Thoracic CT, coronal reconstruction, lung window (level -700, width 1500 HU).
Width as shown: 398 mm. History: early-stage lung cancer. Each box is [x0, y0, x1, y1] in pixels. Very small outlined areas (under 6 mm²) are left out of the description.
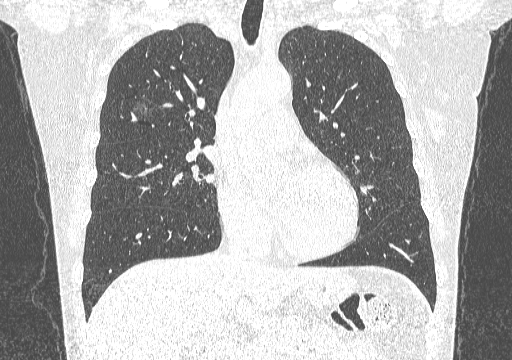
Findings: This plane shows a nodule within the right lung, with aerated lung around it, about 17 by 12 mm. Location on the image: [134, 103, 154, 116].
Conclusion: This is the known early-stage lung cancer.